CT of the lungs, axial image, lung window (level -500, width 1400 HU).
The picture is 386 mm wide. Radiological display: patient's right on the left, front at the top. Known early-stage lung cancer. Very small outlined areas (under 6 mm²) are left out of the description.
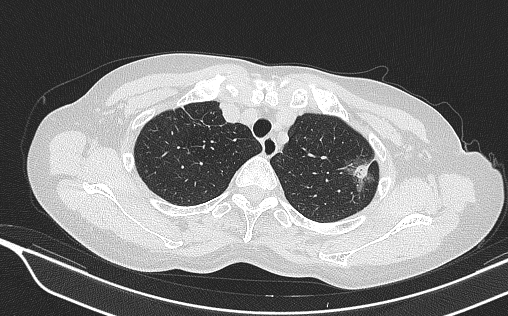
Findings: This slice shows a nodule within the upper left lung, about 28 x 27 mm.
IMPRESSION: This is the known early-stage lung cancer.